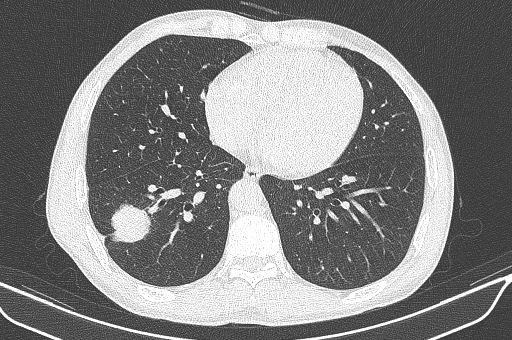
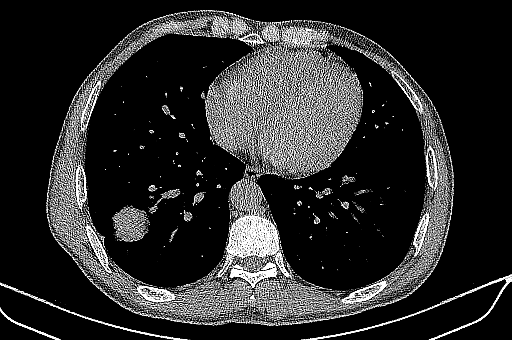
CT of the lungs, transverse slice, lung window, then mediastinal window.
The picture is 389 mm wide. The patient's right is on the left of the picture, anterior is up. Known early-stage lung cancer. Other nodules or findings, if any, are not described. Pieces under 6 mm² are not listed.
Findings: There is a solid mass in the lower right lung, surrounded by aerated lung, toward the back, measuring about 3.4 x 3.1 cm on this slice. It has a median density of about 40 HU.
IMPRESSION: This is the known early-stage lung cancer.